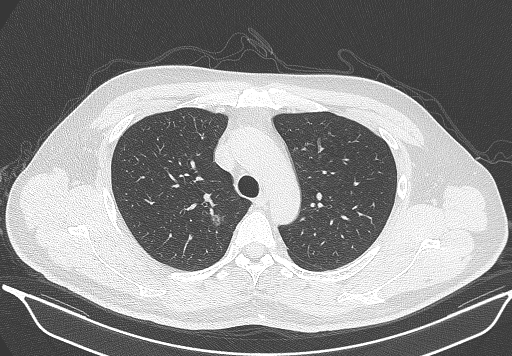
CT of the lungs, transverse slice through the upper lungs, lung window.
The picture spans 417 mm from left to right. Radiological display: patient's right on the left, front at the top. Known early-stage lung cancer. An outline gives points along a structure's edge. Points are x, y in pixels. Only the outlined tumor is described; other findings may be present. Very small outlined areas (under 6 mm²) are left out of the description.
Nodule within the upper right lung, about 12 x 10 mm in this plane. Outline: 213,214 219,215 222,217 223,220 221,224 219,225 213,224 210,218 211,215. This is the known early-stage lung cancer.